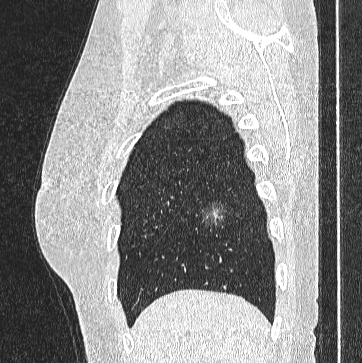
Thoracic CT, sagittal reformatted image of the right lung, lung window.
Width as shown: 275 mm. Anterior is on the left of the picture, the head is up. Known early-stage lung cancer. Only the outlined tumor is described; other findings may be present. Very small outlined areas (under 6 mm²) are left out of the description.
- Findings: This plane shows a nodule in the lower right lung, surrounded by aerated lung, about 2.5 x 2.1 cm.
- Impression: This is the known early-stage lung cancer.